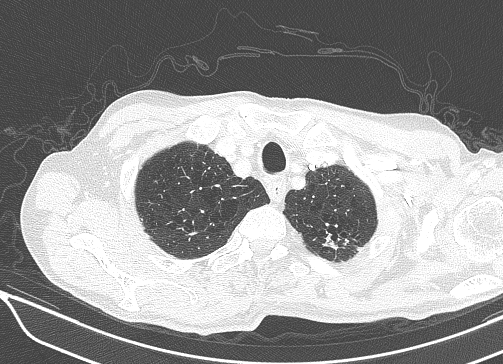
Thoracic CT, 4 axial slices from top to bottom, lung window (level -650, width 1500 HU).
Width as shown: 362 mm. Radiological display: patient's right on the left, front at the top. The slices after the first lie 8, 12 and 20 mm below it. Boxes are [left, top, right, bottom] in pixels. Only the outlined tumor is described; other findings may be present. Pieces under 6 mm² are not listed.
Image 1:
This slice shows a nodule within the upper left lung, with aerated lung around it, toward the back, about 8 by 5 mm. This slice lies near the upper end of the tumor. Its bounding box is [325, 242, 335, 247].
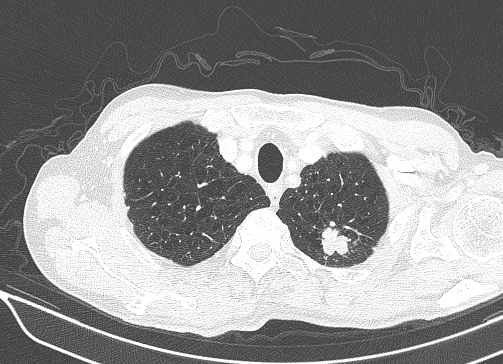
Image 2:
It measures about 24 by 21 mm on this slice.
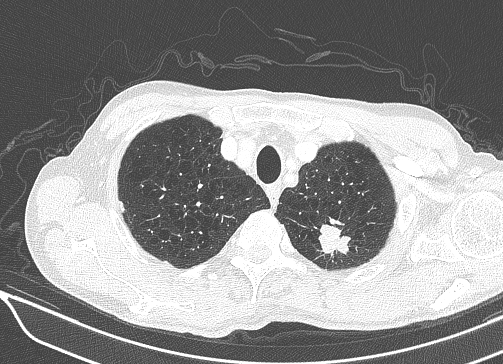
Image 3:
The solid nodule measures about 2.7 x 2.0 cm here.
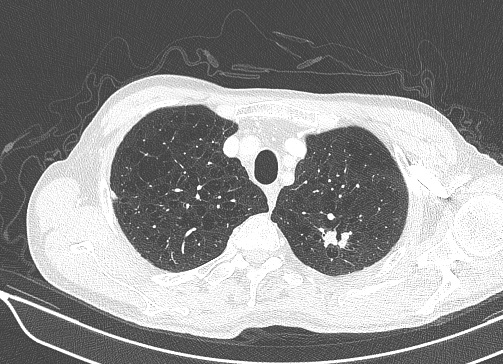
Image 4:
The solid nodule measures about 21 by 16 mm here.
Impression: The solid nodule measures 27 x 20 mm at its widest and spans 25 mm craniocaudally. Primary lung cancer should be considered.